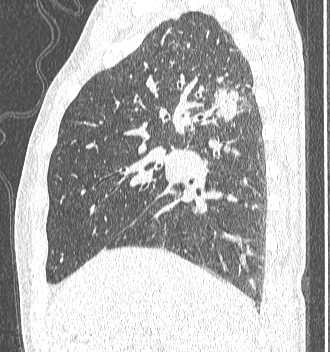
Thoracic CT, sagittal reconstruction of the right lung, lung window.
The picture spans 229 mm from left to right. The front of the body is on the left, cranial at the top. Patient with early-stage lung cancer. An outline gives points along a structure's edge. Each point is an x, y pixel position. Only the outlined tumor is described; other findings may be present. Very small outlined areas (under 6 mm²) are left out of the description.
FINDINGS: There is a solid mass within the right lung, toward the back, measuring about 32 by 20 mm on this plane. Outline: (230, 88) (233, 88) (235, 92) (240, 91) (240, 96) (238, 97) (238, 100) (235, 101) (235, 103) (238, 105) (237, 114) (236, 113) (234, 117) (204, 117) (203, 110) (205, 108) (209, 108) (212, 106) (214, 103) (214, 97) (218, 97) (220, 92) (224, 92) (226, 94).
Conclusion: This is the known early-stage lung cancer.